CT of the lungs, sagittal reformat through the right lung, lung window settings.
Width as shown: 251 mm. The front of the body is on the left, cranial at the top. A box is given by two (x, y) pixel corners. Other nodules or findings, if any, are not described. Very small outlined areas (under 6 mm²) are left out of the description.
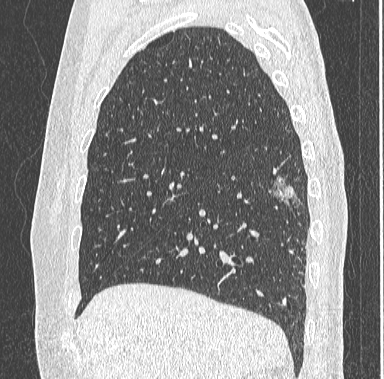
- Findings: There is a nodule in the mid right lung, surrounded by aerated lung, posteriorly, measuring about 2.1 x 1.4 cm on this plane.
- Position: It lies within (272, 174)-(292, 204).
- Impression: Suspicious for primary lung cancer.